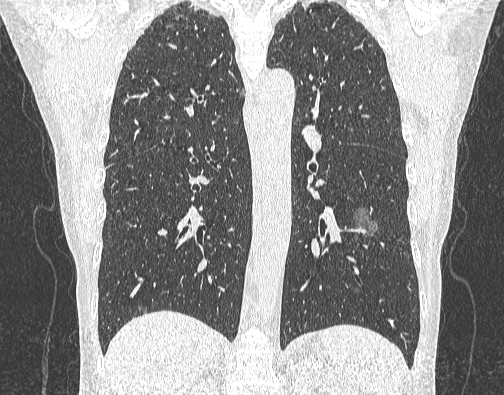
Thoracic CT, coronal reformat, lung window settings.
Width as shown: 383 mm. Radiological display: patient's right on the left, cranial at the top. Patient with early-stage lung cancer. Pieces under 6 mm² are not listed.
{"findings": "A nodule is seen within the left lung, with aerated lung around it; it measures about 26 x 21 mm here.", "impression": "In keeping with the known early-stage lung cancer."}